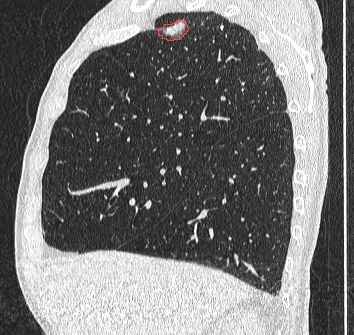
Chest CT, sagittal reformatted image of the right lung, lung window (level -500, width 1400 HU).
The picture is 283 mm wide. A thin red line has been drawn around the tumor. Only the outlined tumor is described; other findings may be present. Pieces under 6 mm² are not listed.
Description: A nodule is seen in the upper right lung, surrounded by aerated lung; it measures about 24 x 14 mm here.
Conclusion: Concerning for primary lung cancer.